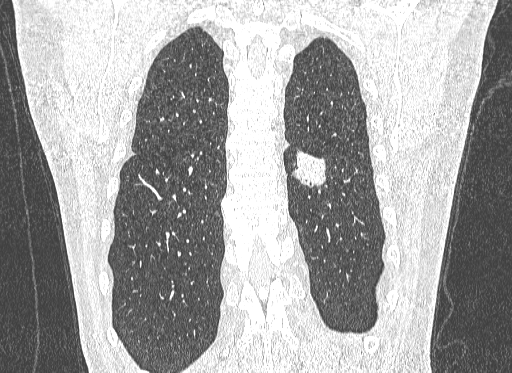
Chest CT, coronal reformat, lung window settings.
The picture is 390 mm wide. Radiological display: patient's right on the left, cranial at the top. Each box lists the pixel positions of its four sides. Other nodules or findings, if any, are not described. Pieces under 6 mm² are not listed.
Description: There is a solid mass in the mid left lung, surrounded by aerated lung, measuring about 3.3 x 2.6 cm on this plane. Its bounding box is left=294, top=150, right=326, bottom=187.
Impression: Suspicious for primary lung cancer.